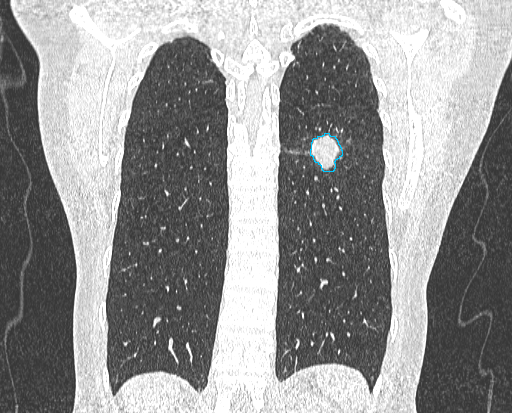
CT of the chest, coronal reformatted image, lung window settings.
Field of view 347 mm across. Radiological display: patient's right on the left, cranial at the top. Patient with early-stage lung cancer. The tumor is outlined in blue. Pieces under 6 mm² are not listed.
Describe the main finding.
A solid nodule is seen within the mid left lung, with aerated lung around it; it measures about 2.6 x 2.1 cm here. In keeping with the known early-stage lung cancer.